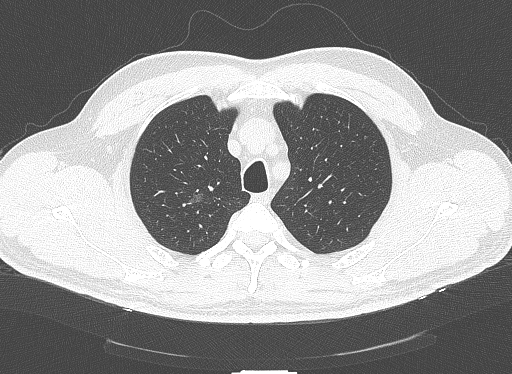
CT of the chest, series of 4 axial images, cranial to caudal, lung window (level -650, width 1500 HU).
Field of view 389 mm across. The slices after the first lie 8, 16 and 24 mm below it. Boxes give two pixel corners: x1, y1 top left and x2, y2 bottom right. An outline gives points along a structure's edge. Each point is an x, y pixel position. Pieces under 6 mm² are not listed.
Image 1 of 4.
This slice shows a nodule in the upper right lung, surrounded by aerated lung, about 1.2 x 1.1 cm. The tumor is larger on the slices below. Position: x1=190 y1=192 x2=203 y2=205.
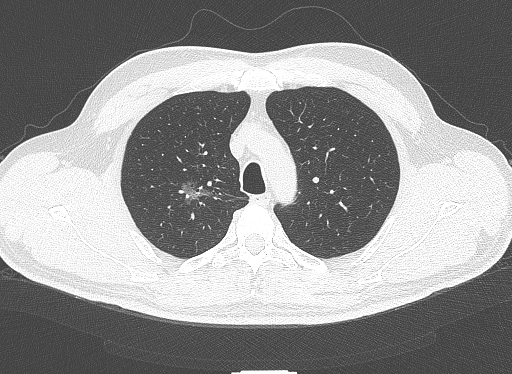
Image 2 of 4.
It measures about 25 by 18 mm on this slice.
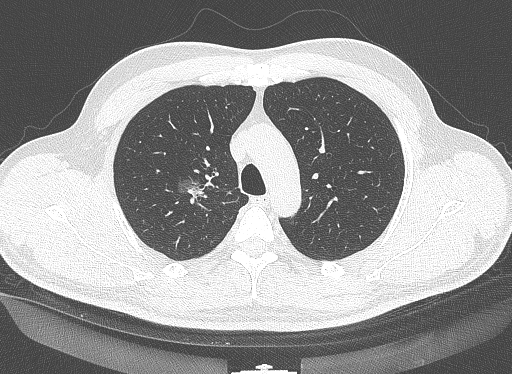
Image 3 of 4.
At this level it is about 27 by 20 mm.
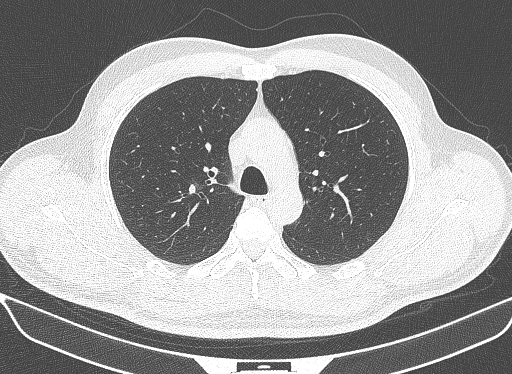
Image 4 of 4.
At this level it is about 12 by 9 mm. The tumor is larger on the slices above. Outline: 197,180 202,183 201,185 203,188 195,192 191,191 189,188 191,186 196,187 197,185 195,182.
Conclusion: Nodule measuring 27 x 20 mm on its widest slice and 27 mm from top to bottom, volume about 5.7 mL. Suspicious for primary lung cancer.